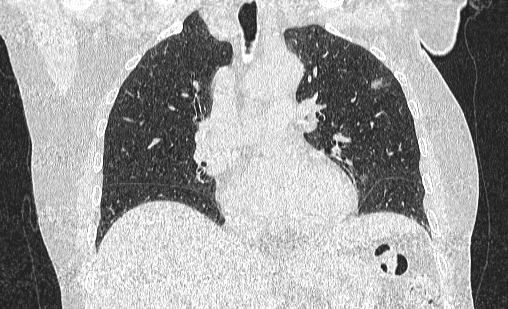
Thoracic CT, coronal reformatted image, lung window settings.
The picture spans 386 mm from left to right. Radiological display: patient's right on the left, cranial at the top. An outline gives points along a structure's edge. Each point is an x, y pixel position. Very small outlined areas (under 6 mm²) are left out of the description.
FINDINGS: Nodule in the left lung, surrounded by aerated lung, about 13 x 10 mm in this plane. Its outline runs through 374,78 383,79 384,86 381,87 379,90 375,89 374,87 373,89 371,89 370,87.
Summary: Concerning for primary lung cancer.